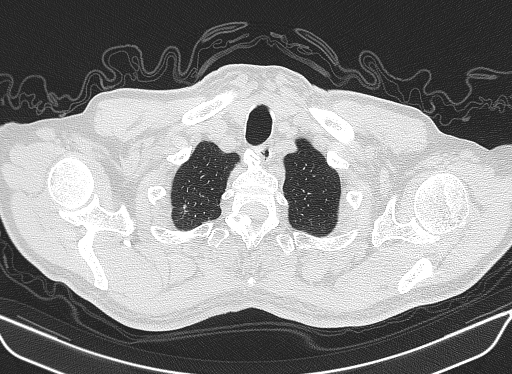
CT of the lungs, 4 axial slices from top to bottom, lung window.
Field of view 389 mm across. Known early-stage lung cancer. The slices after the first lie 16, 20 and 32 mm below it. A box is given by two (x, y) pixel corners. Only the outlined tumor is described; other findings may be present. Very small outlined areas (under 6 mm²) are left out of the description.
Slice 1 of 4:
The outlined tumor is cut in two separate parts on this slice. The tumor lies within the upper right lung, toward the back. Part 1 measures about 16 by 9 mm. Part 2 measures about 16 x 8 mm. This slice lies near the upper end of the tumor. Part 1. It lies within (173, 193)-(191, 206). Part 2. Its bounding box is (178, 201)-(196, 215).
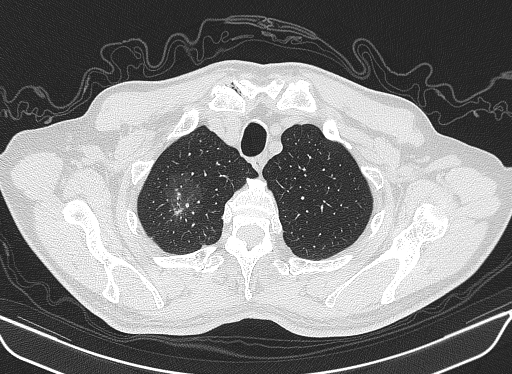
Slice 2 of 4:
Mass within the upper right lung, with aerated lung around it, about 37 x 29 mm in this plane. Location on the image: (163, 174)-(201, 221).
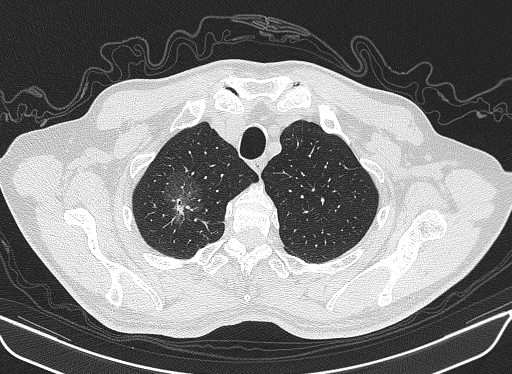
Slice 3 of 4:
It measures about 41 x 34 mm on this slice. Its bounding box is (160, 173)-(203, 225).
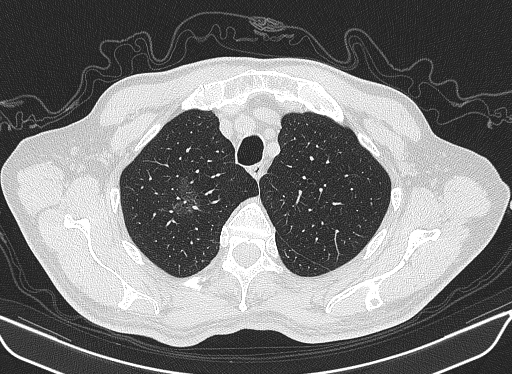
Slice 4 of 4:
At this level it is about 30 by 20 mm. It lies within (173, 178)-(198, 216).
Summary: The mass measures 4.1 x 3.4 cm at its widest and spans 41 mm craniocaudally. In keeping with the known early-stage lung cancer.